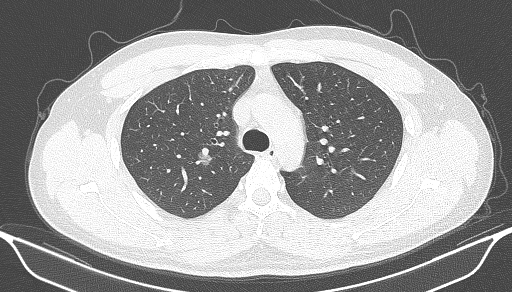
CT of the lungs, transverse slice, lung window (level -650, width 1500 HU).
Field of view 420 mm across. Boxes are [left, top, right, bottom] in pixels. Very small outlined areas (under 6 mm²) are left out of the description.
FINDINGS: Nodule within the right lung, with aerated lung around it, about 14 x 13 mm in this plane. It lies within [197, 151, 212, 166].
Impression: Primary lung cancer should be considered.